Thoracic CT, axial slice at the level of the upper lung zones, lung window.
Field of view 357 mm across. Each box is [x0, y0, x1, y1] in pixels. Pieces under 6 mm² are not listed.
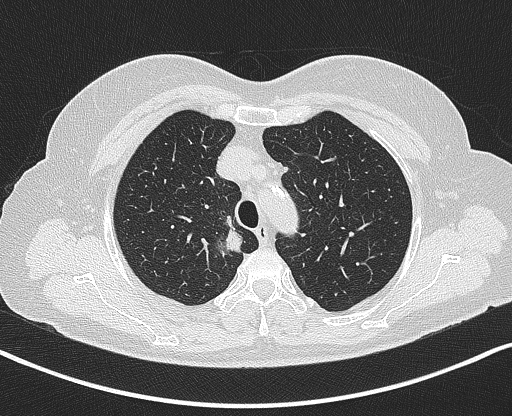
Two separate areas of tumor are outlined on this slice. The tumor lies within the upper right lung. Part 1 measures about 21 x 19 mm. Part 2 measures about 4 by 4 mm. Part 1. It lies within [217, 231, 241, 258]. Part 2. It lies within [232, 225, 235, 228]. Primary lung cancer should be considered.